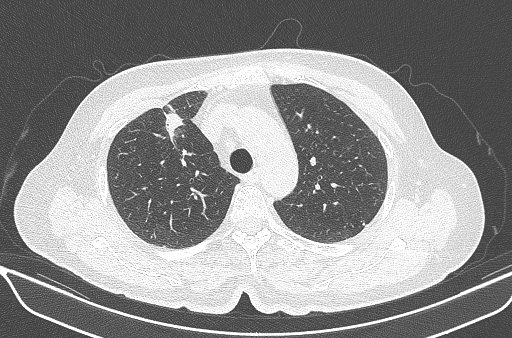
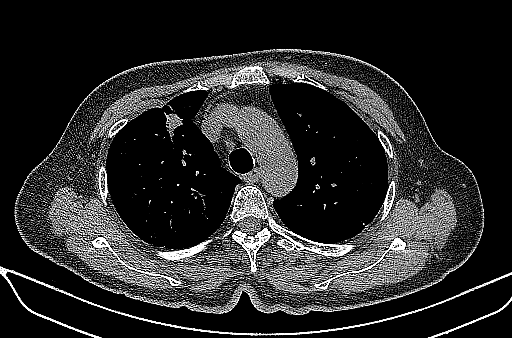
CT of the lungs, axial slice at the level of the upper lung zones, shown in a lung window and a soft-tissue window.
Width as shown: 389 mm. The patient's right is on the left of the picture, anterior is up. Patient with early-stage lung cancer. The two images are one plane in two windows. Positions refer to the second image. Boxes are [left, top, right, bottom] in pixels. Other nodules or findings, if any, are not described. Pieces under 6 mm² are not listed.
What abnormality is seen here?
There is a solid nodule in the upper right lung, surrounded by aerated lung, toward the front, measuring about 26 x 20 mm on this slice. This is the known early-stage lung cancer.
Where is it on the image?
Location on the image: [160, 107, 185, 140].